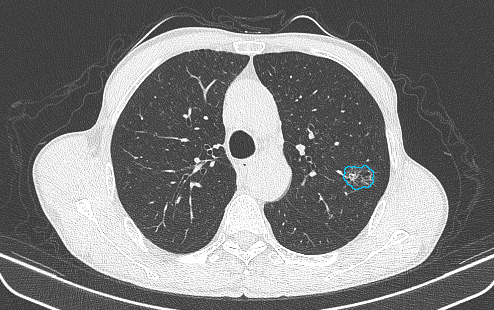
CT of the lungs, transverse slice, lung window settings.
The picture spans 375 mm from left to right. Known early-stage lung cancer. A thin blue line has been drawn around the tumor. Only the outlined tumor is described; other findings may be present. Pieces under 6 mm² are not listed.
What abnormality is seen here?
There is a lesion in the left lung, surrounded by aerated lung, measuring about 23 x 19 mm on this slice. This is the known early-stage lung cancer.